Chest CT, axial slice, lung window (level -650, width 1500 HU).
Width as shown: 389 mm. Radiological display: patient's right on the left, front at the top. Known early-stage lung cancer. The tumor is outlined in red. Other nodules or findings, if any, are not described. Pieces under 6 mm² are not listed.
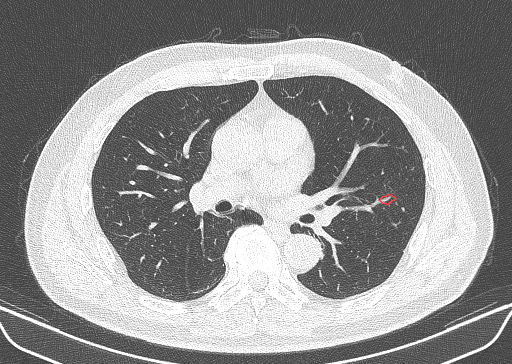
On this image: A nodule is seen within the mid left lung, with aerated lung around it; it measures about 11 x 7 mm here. The tumor is larger on the slices below.